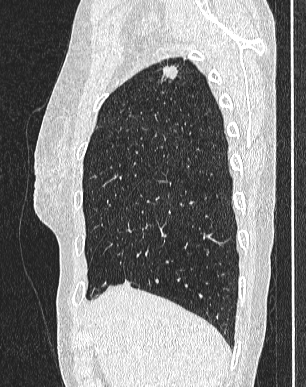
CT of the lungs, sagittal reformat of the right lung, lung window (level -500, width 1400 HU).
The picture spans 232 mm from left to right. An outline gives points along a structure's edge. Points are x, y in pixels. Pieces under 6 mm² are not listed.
On this image: A solid nodule is seen in the upper right lung, surrounded by aerated lung; it measures about 1.6 x 1.4 cm here. Its outline runs through 168,64 174,64 176,68 176,81 169,81 166,77 163,77 162,75 163,66 167,66.
Conclusion: Suspicious for primary lung cancer.